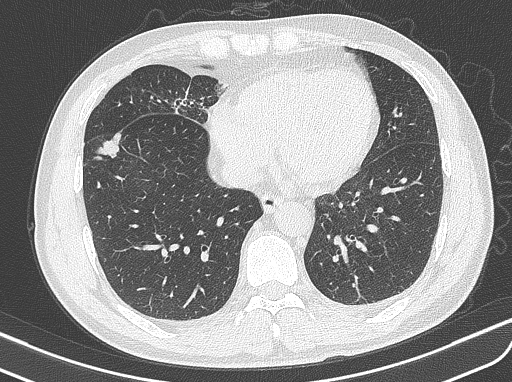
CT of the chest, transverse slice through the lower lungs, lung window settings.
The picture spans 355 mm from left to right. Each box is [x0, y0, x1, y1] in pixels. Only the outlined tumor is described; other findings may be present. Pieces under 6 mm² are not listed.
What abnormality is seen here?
A solid nodule is seen within the lower right lung, with aerated lung around it; it measures about 23 by 17 mm here. Suspicious for primary lung cancer.
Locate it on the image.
Position: [94, 134, 120, 160].